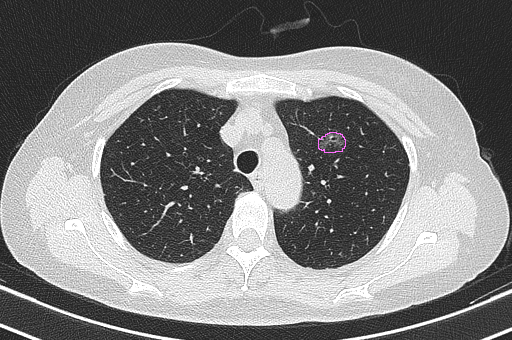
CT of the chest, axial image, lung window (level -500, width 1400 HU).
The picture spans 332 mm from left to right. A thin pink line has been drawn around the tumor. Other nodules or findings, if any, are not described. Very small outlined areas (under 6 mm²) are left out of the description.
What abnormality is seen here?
A nodule is seen in the upper left lung, surrounded by aerated lung, toward the front; it measures about 18 x 13 mm here. Suspicious for primary lung cancer.